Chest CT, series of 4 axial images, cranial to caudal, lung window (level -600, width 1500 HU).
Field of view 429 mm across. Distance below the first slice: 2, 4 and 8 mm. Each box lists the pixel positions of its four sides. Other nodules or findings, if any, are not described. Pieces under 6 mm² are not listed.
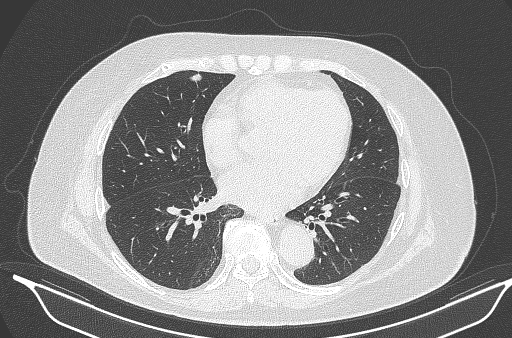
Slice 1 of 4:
This slice shows a nodule in the right lung, anteriorly, about 12 by 9 mm. Position: left=189, top=73, right=202, bottom=83.
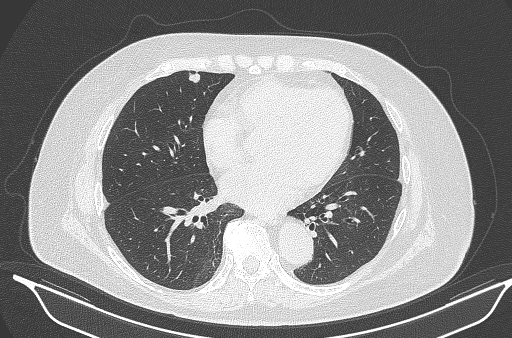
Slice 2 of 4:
Solid nodule in the lower right lung, anteriorly, about 1.1 x 1.0 cm in this plane. Its bounding box is left=189, top=71, right=200, bottom=83.
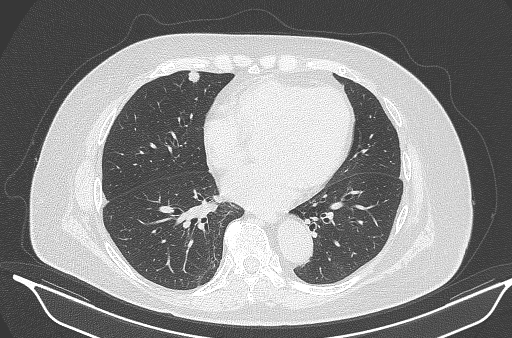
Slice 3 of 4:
It measures about 12 x 11 mm on this slice. Its bounding box is left=188, top=71, right=199, bottom=83.
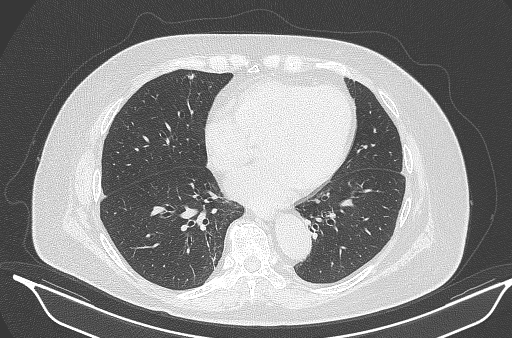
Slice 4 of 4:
A nodule is seen within the lower right lung, with aerated lung around it, anteriorly; it measures about 8 by 6 mm here. It lies within left=188, top=73, right=196, bottom=80.
IMPRESSION: Solid nodule measuring 12 by 11 mm on its widest slice and 11 mm from top to bottom, volume about 0.63 mL. Concerning for primary lung cancer.